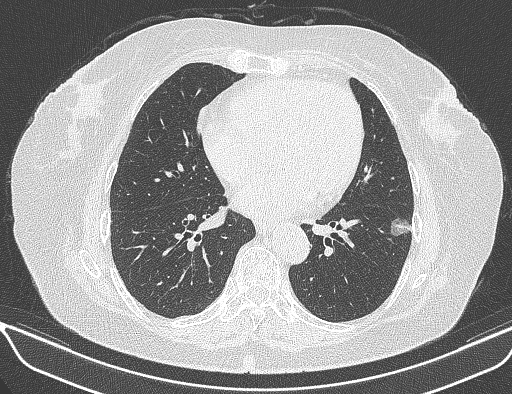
Chest CT, axial image, lung window settings.
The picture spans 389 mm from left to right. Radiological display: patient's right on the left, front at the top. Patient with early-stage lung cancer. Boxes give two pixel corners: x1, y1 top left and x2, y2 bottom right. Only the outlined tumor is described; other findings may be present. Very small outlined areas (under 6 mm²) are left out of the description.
This slice shows a nodule in the left lung, about 1.7 x 1.6 cm. Location on the image: x1=390 y1=217 x2=411 y2=236. This is the known early-stage lung cancer.